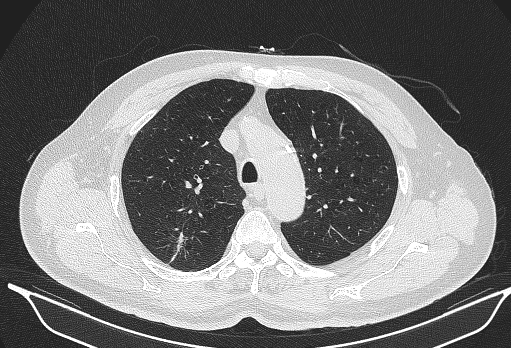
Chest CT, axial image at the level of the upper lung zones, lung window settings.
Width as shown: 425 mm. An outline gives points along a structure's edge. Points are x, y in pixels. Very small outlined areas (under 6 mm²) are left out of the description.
FINDINGS: Nodule in the upper right lung, surrounded by aerated lung, posteriorly, about 1.8 x 1.0 cm in this plane. The tumor is larger on the slices above. Its outline runs through (180, 234) (183, 235) (182, 236) (183, 238) (187, 238) (187, 240) (186, 239) (182, 240) (185, 243) (185, 245) (182, 247) (182, 250) (180, 250) (179, 253) (177, 254) (175, 253) (175, 250) (177, 249) (178, 235).